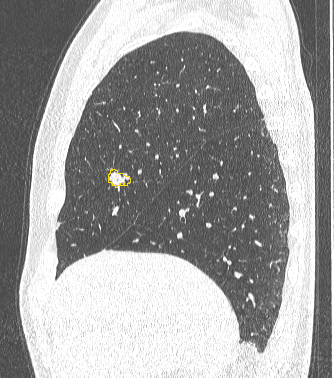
CT of the chest, sagittal reformat through the right lung, lung window.
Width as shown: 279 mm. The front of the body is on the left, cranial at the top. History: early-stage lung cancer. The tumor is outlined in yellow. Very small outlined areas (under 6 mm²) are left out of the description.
There is a solid nodule within the mid right lung, with aerated lung around it, anteriorly, measuring about 1.8 x 1.3 cm on this plane. In keeping with the known early-stage lung cancer.